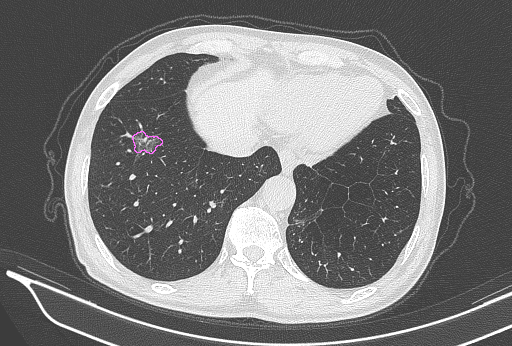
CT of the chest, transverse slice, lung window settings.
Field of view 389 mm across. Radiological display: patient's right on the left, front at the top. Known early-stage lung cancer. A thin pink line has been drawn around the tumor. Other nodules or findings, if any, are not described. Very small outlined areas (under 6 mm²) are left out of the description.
Description: This slice shows a nodule within the lower right lung, with aerated lung around it, about 22 x 16 mm.
Summary: In keeping with the known early-stage lung cancer.